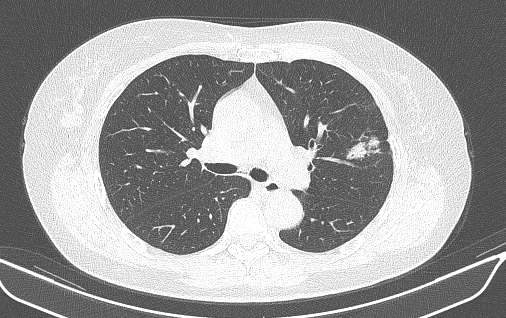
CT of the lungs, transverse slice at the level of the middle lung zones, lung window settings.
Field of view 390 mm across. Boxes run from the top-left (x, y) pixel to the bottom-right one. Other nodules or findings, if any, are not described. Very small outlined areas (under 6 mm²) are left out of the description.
On this image: A solid lesion is seen within the mid left lung, with aerated lung around it; it measures about 28 x 18 mm here. Position: (346, 136) to (379, 160).
Impression: Primary lung cancer should be considered.